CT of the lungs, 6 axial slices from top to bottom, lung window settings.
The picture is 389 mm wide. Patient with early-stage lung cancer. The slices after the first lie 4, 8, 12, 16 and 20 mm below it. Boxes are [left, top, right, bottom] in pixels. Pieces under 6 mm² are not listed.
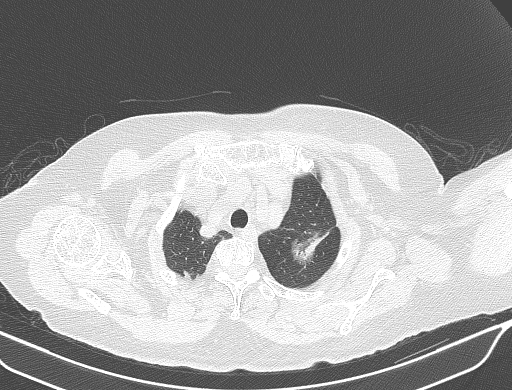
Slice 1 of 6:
Two separate areas of tumor are outlined on this slice. The tumor lies within the upper left lung, with aerated lung around it. Part 1 measures about 12 by 8 mm. Part 2 measures about 6 by 6 mm. The tumor is larger on the slices below. Part 1. Its bounding box is [306, 229, 320, 238]. Part 2. It lies within [322, 232, 328, 238].
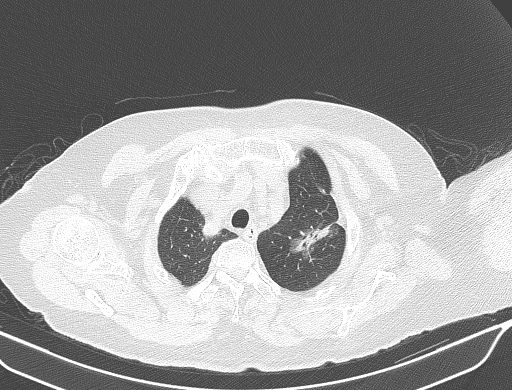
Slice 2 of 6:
The outlined tumor is cut in three separate parts on this slice. The tumor lies within the upper left lung, with aerated lung around it. Part 1 measures about 27 x 16 mm. Part 2 measures about 18 x 7 mm. Part 3 measures about 6 x 5 mm. Part 1. It lies within [301, 221, 330, 244]. Part 2. Location on the image: [331, 212, 340, 234]. Part 3. Its bounding box is [325, 213, 331, 220].
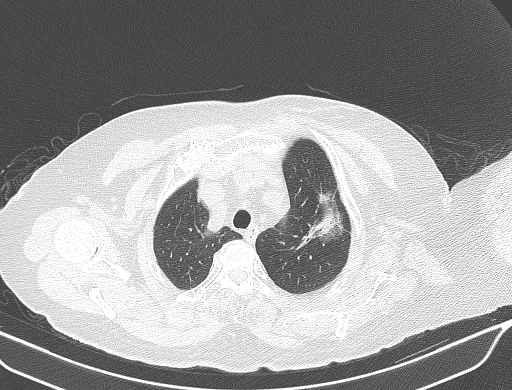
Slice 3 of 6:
A mass is seen within the upper left lung, with aerated lung around it; it measures about 45 by 29 mm here.
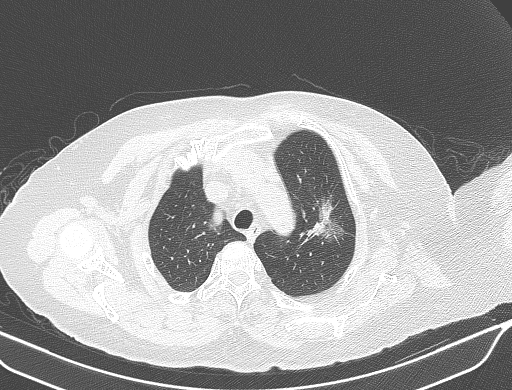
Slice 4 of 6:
The mass measures about 3.9 x 2.9 cm here.
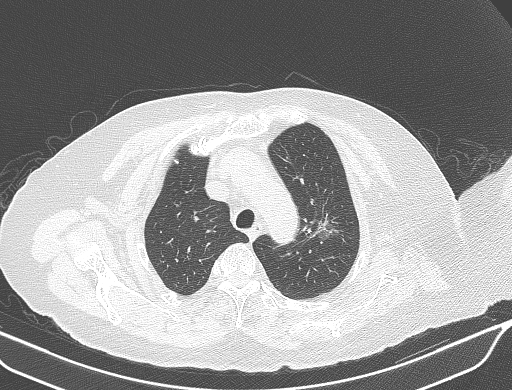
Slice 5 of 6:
It measures about 33 by 26 mm on this slice.
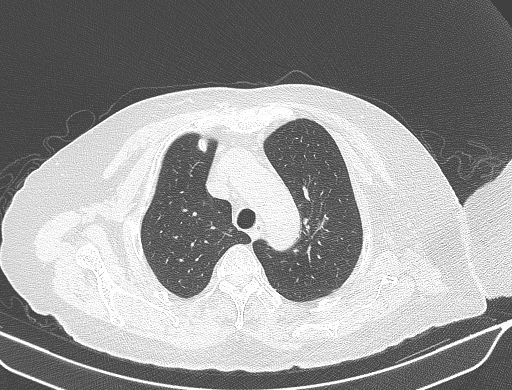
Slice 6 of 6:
The lesion measures about 13 by 11 mm here. The tumor is larger on the slices above. Its bounding box is [317, 213, 330, 228].
Summary: Mass measuring 4.5 x 2.9 cm on its widest slice and 28 mm from top to bottom, volume about 8.9 mL. This is the known early-stage lung cancer.